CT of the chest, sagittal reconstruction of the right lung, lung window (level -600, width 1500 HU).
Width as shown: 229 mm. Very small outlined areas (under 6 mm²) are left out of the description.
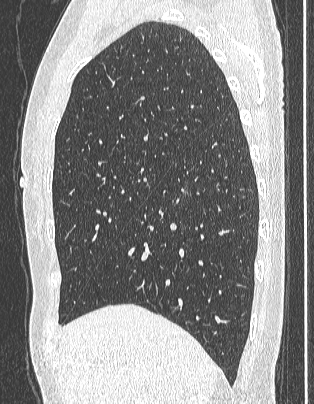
- Findings: There is a nodule within the mid right lung, with aerated lung around it, measuring about 2.1 x 1.2 cm on this plane.
- Impression: Suspicious for primary lung cancer.